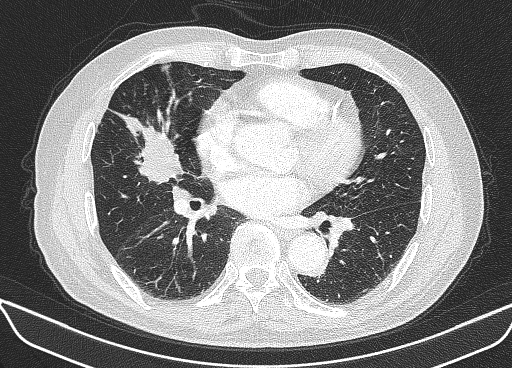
Thoracic CT, transverse slice, lung window settings.
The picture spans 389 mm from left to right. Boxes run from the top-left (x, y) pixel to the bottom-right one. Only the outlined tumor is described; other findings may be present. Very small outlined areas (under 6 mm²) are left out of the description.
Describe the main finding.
A solid mass is seen in the right lung, surrounded by aerated lung; it measures about 4.7 x 3.4 cm here. Concerning for primary lung cancer.
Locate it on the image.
Its bounding box is (139, 124) to (184, 182).